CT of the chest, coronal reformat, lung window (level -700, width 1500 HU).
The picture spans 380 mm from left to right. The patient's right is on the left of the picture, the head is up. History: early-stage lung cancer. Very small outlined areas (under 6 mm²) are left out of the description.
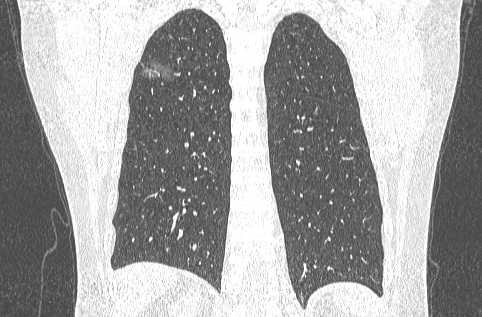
- Findings: Nodule in the upper right lung, surrounded by aerated lung, about 22 x 18 mm in this plane.
- Impression: This is the known early-stage lung cancer.